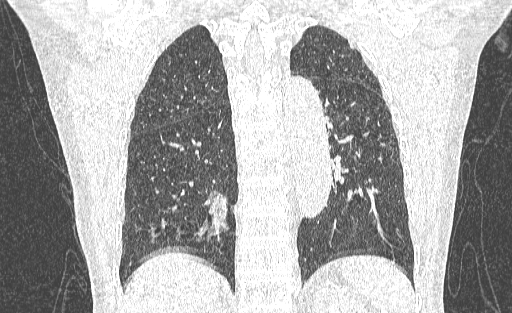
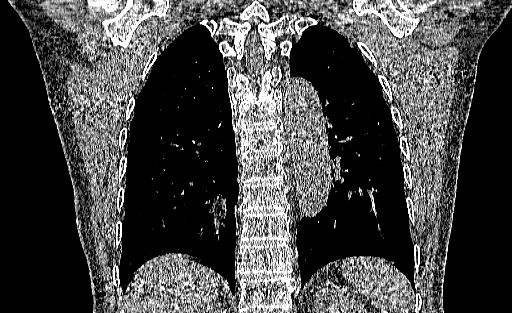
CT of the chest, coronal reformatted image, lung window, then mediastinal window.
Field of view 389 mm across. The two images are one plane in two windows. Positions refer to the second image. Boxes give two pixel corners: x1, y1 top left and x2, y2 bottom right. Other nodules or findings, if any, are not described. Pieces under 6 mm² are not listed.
- Findings: There is a solid nodule in the lower right lung, measuring about 36 x 17 mm on this plane.
- Position: x1=207 y1=187 x2=228 y2=233.
- Impression: Suspicious for primary lung cancer.